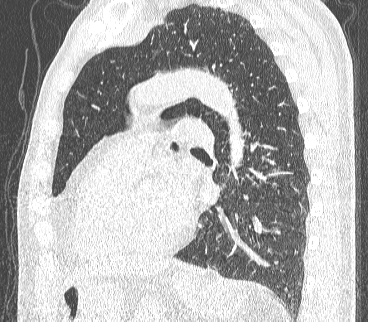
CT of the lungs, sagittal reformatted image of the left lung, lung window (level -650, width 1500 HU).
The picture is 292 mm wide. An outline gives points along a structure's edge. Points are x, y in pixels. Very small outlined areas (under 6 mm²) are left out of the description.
Nodule within the left lung, with aerated lung around it, toward the back, about 8 x 7 mm in this plane. Its outline runs through 271,166 273,168 276,166 278,169 278,172 276,174 271,172 270,170. Concerning for primary lung cancer.